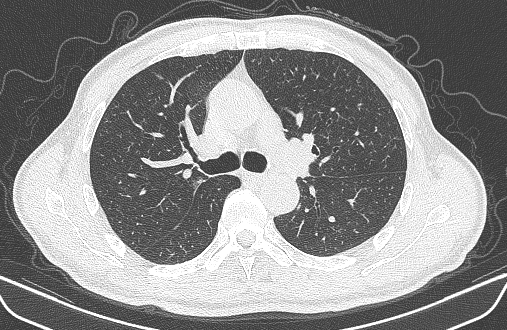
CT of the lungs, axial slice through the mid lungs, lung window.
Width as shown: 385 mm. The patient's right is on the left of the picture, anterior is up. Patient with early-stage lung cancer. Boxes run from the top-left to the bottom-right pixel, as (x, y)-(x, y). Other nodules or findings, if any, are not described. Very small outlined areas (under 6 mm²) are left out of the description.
Description: This slice shows a nodule in the mid right lung, surrounded by aerated lung, about 14 by 7 mm. This slice lies near the lower end of the tumor. It lies within (191, 180)-(202, 194).